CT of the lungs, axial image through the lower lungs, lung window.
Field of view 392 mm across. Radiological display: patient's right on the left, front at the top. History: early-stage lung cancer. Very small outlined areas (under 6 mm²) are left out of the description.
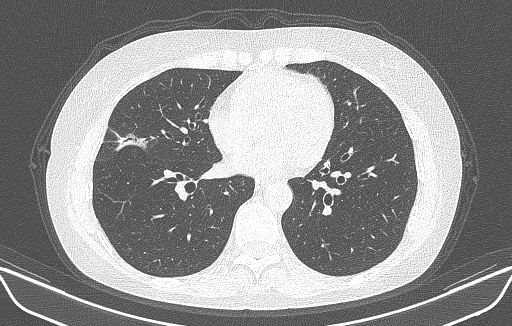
{"findings": "There is a nodule in the lower right lung, surrounded by aerated lung, measuring about 25 by 18 mm on this slice.", "impression": "This is the known early-stage lung cancer."}